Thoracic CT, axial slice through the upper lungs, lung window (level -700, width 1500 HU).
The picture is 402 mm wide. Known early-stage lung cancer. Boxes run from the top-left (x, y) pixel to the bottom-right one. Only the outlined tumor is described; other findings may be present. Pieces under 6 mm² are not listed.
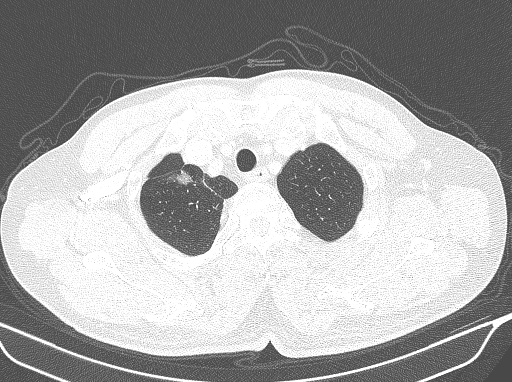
On this image: Lesion in the upper right lung, surrounded by aerated lung, about 18 x 11 mm in this plane. The tumor is larger on the slices below. Position: (169, 172) to (191, 185).